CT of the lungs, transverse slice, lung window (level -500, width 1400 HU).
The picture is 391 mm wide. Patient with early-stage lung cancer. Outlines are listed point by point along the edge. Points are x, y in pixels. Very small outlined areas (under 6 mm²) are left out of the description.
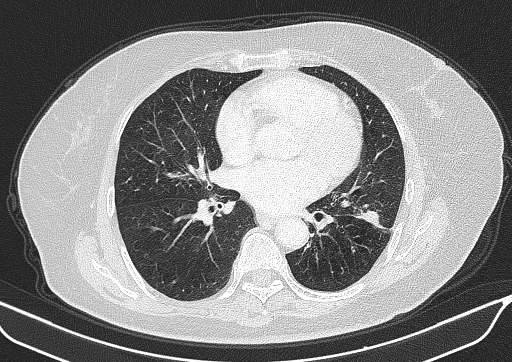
Findings: A nodule is seen in the left lung, surrounded by aerated lung; it measures about 20 x 12 mm here. Its edge follows 368,210 369,212 373,211 378,212 380,219 378,226 375,226 373,223 366,221 364,218 358,219 356,217 358,213.
IMPRESSION: In keeping with the known early-stage lung cancer.